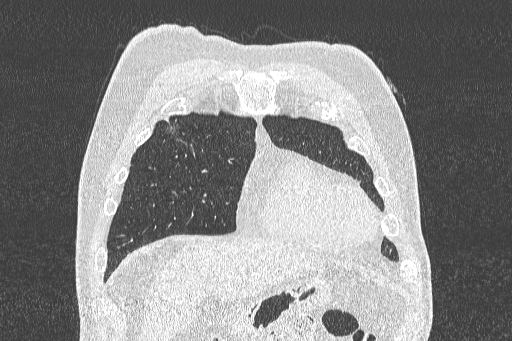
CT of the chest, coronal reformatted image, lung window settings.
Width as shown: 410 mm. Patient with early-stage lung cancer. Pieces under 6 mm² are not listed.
- Findings: This plane shows a nodule within the mid right lung, with aerated lung around it, about 15 x 12 mm.
- Impression: In keeping with the known early-stage lung cancer.